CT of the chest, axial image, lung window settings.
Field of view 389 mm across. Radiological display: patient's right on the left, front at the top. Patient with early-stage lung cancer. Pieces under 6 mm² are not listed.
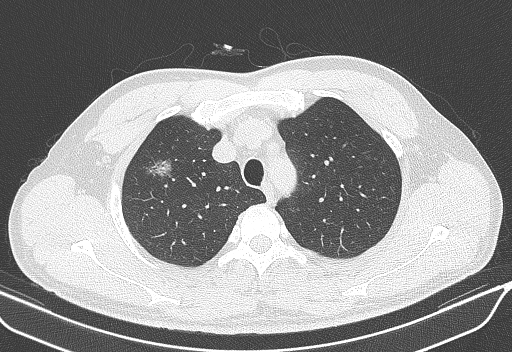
Description: There is a nodule in the upper right lung, surrounded by aerated lung, measuring about 2.0 x 1.5 cm on this slice.
Impression: In keeping with the known early-stage lung cancer.